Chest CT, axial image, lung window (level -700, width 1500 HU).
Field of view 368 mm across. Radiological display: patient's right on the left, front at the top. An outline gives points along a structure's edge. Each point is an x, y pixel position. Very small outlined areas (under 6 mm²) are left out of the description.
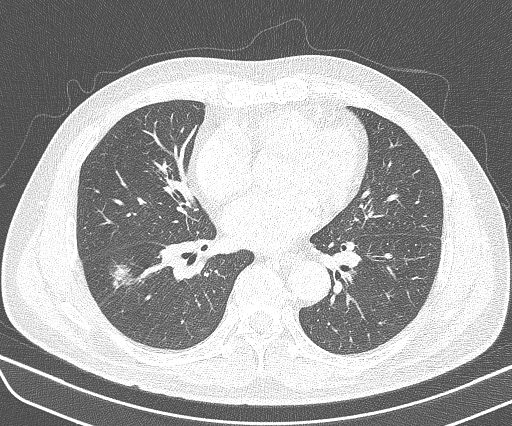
There is a solid nodule in the right lung, surrounded by aerated lung, measuring about 1.9 x 1.6 cm on this slice. Its edge follows (120, 265) (130, 266) (132, 270) (130, 272) (131, 279) (130, 282) (123, 283) (121, 286) (118, 287) (114, 285) (113, 283) (114, 280) (111, 277) (112, 275) (111, 273) (113, 268) (116, 268) (117, 266). Concerning for primary lung cancer.